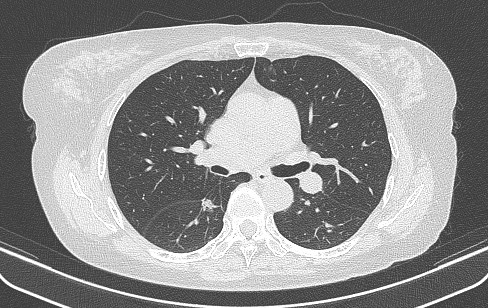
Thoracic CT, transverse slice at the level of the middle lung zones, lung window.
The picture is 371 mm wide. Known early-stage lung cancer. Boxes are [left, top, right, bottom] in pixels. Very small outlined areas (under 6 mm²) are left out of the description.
Description: Lesion in the mid right lung, posteriorly, about 14 x 12 mm in this plane. The tumor is larger on the slices below. It lies within [198, 198, 213, 212].